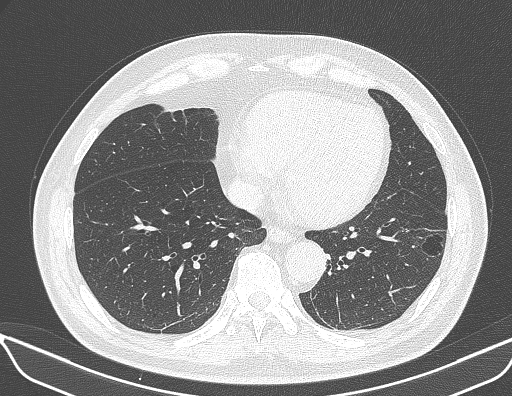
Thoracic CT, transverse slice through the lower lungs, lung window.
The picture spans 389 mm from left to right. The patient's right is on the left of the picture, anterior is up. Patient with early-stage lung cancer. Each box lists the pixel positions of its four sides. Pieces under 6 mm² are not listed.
Findings: This slice shows a lesion in the lower left lung, about 26 x 23 mm. Location on the image: left=417, top=230, right=444, bottom=258.
Impression: This is the known early-stage lung cancer.